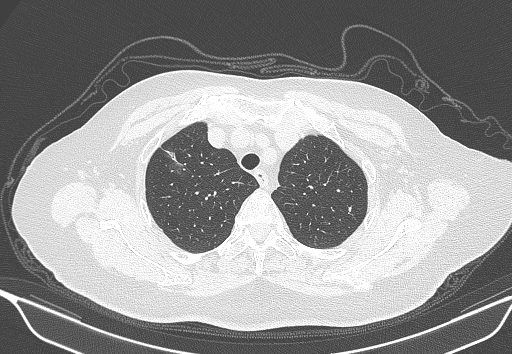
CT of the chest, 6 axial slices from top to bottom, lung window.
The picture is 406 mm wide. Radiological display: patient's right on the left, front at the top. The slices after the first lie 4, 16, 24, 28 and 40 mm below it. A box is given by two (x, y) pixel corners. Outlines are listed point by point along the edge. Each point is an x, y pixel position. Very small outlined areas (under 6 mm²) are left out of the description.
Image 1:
This slice shows a nodule in the upper right lung, surrounded by aerated lung, toward the front, about 7 by 6 mm. This slice lies near the upper end of the tumor. It lies within (169, 154)-(177, 160).
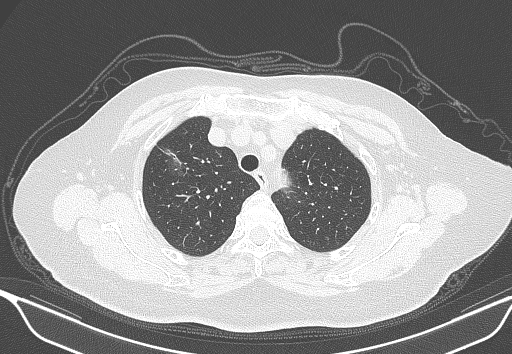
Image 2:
The nodule measures about 1.7 x 1.0 cm here. It lies within (167, 154)-(184, 170).
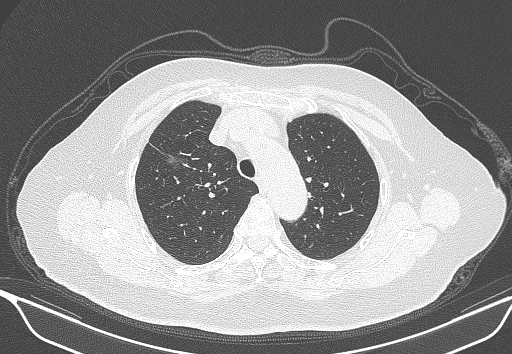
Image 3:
It measures about 21 x 17 mm on this slice. Its outline runs through (169, 152) (173, 152) (174, 158) (177, 159) (181, 156) (184, 156) (189, 161) (189, 165) (182, 168) (183, 172) (181, 174) (179, 174) (177, 172) (177, 169) (174, 165) (167, 163).
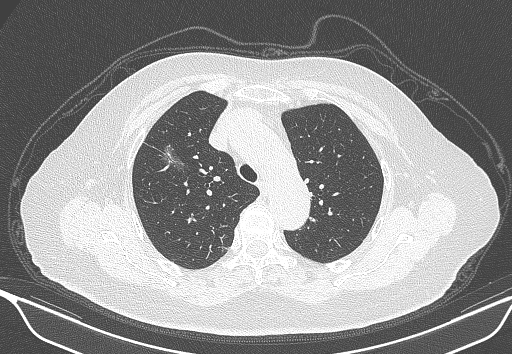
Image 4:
It measures about 24 by 18 mm on this slice. Its bounding box is (160, 146)-(187, 171).
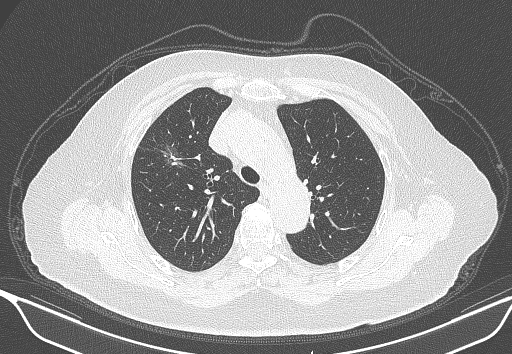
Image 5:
It measures about 22 by 16 mm on this slice. Position: (161, 145)-(184, 168).
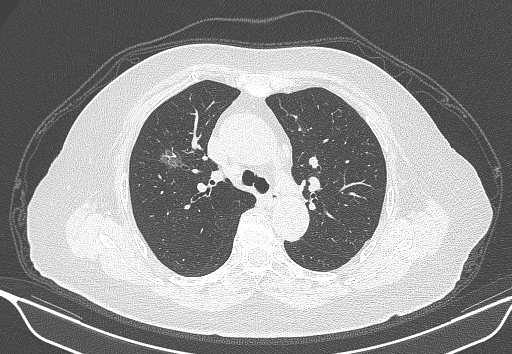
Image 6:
Nodule in the right lung, surrounded by aerated lung, about 19 by 16 mm in this plane. Location on the image: (161, 149)-(181, 168).
Summary: Nodule measuring 2.4 x 1.8 cm on its widest slice and 48 mm from top to bottom, volume about 8.8 mL. Primary lung cancer should be considered.